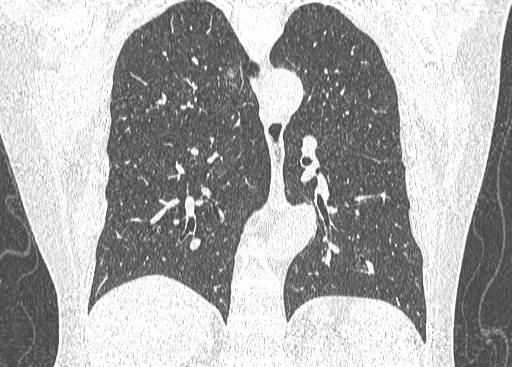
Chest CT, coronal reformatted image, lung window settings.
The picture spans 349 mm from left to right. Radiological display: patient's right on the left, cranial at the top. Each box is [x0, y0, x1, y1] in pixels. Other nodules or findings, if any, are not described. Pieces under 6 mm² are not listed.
On this image: The outlined tumor is cut in two separate parts on this plane. The tumor lies in the upper right lung. Part 1 measures about 12 by 9 mm. Part 2 measures about 7 x 5 mm. Only the margin of the tumor lies in this plane. Part 1. Location on the image: [222, 67, 237, 80]. Part 2. Position: [221, 91, 230, 96].